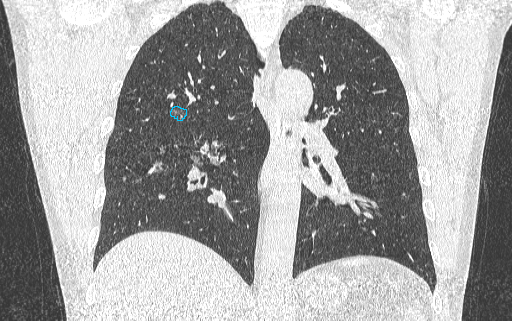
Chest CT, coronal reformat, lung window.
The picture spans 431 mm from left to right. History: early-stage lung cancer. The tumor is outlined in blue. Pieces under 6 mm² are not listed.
Findings: This plane shows a nodule within the mid right lung, with aerated lung around it, about 13 by 12 mm.
Impression: In keeping with the known early-stage lung cancer.